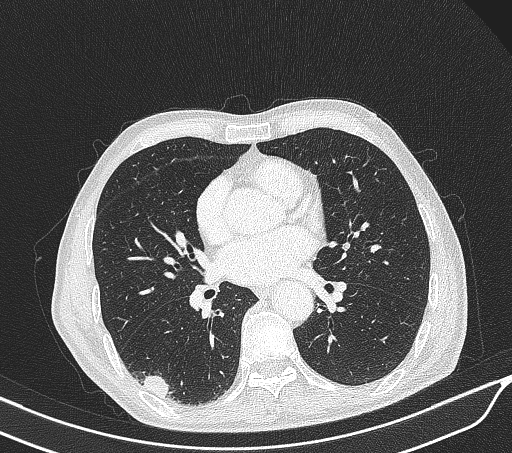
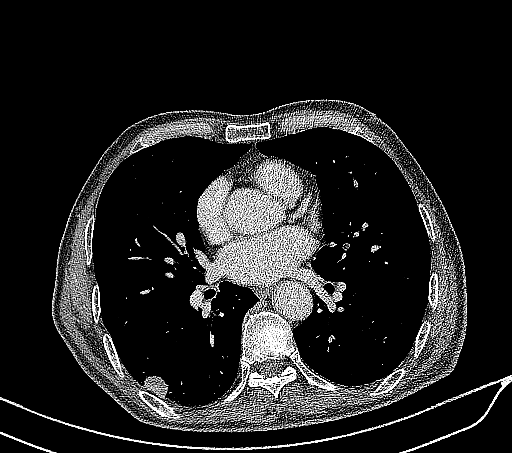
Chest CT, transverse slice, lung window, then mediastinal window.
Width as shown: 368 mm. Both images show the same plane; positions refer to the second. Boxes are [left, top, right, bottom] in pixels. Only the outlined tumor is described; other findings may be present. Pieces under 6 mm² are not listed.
This slice shows a solid nodule within the right lung, toward the back, about 24 by 17 mm. It has a median CT number of about 60 HU. Position: [143, 373, 171, 398]. Concerning for primary lung cancer.